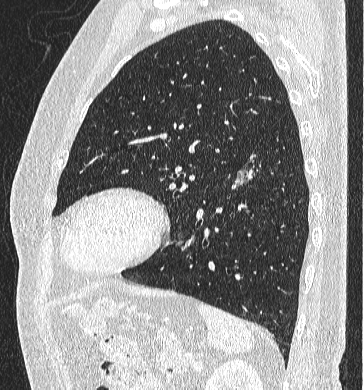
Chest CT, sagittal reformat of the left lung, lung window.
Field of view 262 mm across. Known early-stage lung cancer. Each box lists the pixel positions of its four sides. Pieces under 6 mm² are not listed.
On this image: Two separate areas of tumor are outlined on this plane. The tumor lies within the mid left lung, with aerated lung around it, posteriorly. Part 1 measures about 19 by 16 mm. Part 2 measures about 8 x 6 mm. Part 1. Its bounding box is left=235, top=165, right=256, bottom=184. Part 2. It lies within left=251, top=149, right=257, bottom=159.
Summary: This is the known early-stage lung cancer.